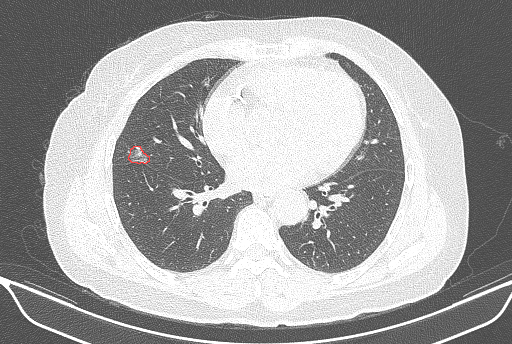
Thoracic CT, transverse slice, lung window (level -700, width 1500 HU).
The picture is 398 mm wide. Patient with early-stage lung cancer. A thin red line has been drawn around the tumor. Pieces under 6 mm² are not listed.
FINDINGS: This slice shows a nodule within the right lung, with aerated lung around it, about 16 by 13 mm.
Impression: In keeping with the known early-stage lung cancer.